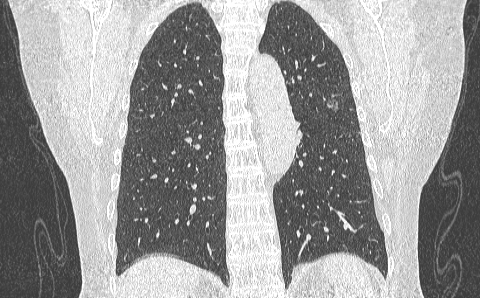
Chest CT, coronal reformatted image, lung window settings.
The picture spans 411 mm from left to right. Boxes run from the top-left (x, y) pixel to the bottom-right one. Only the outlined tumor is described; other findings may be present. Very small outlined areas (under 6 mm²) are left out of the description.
Description: A nodule is seen in the left lung, surrounded by aerated lung; it measures about 15 x 10 mm here. Position: (328, 96) to (338, 112).
IMPRESSION: Primary lung cancer should be considered.